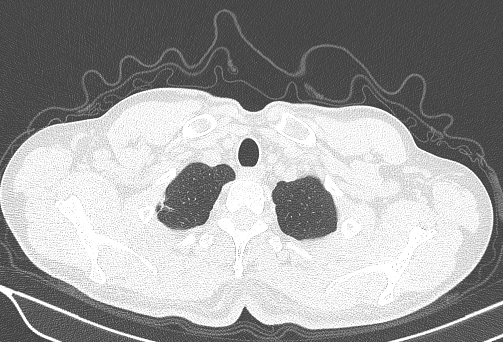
CT of the lungs, axial slice at the level of the upper lung zones, lung window settings.
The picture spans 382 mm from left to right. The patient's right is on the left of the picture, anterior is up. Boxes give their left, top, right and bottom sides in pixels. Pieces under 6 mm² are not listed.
{"findings": "There is a nodule within the upper right lung, measuring about 14 by 9 mm on this slice.", "position": "It lies within left=161, top=194, right=172, bottom=211.", "impression": "Suspicious for primary lung cancer."}